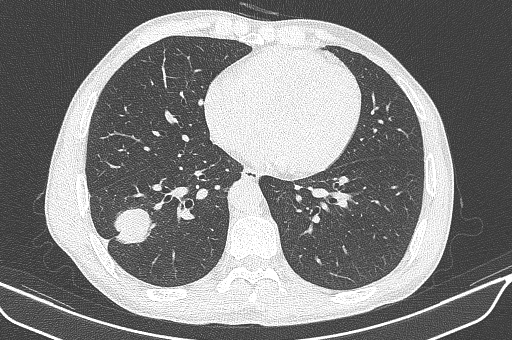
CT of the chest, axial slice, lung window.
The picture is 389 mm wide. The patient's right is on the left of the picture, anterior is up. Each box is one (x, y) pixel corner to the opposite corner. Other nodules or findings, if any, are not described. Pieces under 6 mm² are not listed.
There is a solid mass within the lower right lung, with aerated lung around it, posteriorly, measuring about 32 x 29 mm on this slice. Its bounding box is (114, 208) to (151, 242). Suspicious for primary lung cancer.